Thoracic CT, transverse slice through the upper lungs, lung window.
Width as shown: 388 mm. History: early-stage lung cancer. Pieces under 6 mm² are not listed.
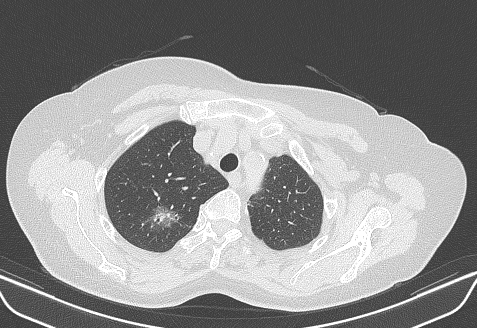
- Findings: This slice shows a lesion in the upper right lung, surrounded by aerated lung, posteriorly, about 2.9 x 2.3 cm.
- Impression: In keeping with the known early-stage lung cancer.